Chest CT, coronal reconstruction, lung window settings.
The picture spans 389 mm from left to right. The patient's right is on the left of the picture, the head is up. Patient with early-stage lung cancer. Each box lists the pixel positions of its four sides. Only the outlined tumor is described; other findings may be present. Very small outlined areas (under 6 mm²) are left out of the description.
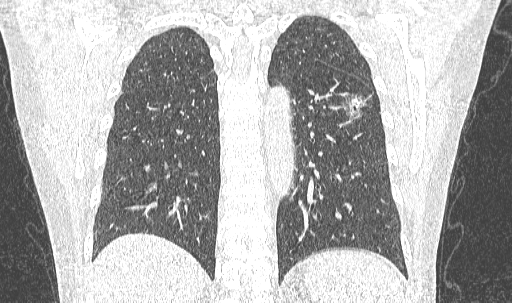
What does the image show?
There is a nodule within the mid left lung, with aerated lung around it, measuring about 2.3 x 2.2 cm on this plane. This is the known early-stage lung cancer.
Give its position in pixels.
Position: left=342, top=93, right=368, bottom=120.